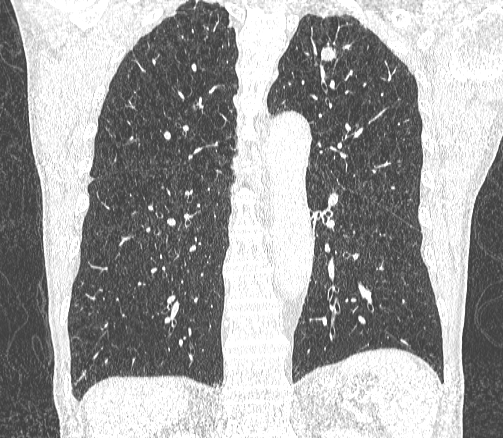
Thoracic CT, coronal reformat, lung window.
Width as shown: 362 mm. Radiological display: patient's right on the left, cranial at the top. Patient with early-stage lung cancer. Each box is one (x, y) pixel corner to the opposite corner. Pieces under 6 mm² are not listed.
This plane shows a nodule in the upper left lung, surrounded by aerated lung, about 14 by 11 mm. Only the margin of the tumor lies in this plane. Its bounding box is (321, 46) to (338, 60).